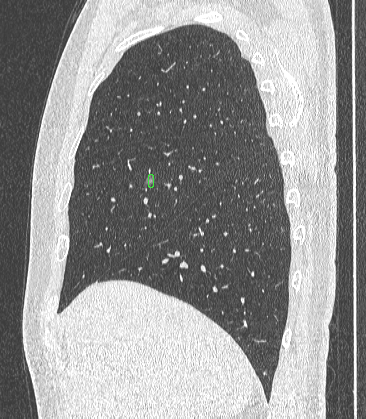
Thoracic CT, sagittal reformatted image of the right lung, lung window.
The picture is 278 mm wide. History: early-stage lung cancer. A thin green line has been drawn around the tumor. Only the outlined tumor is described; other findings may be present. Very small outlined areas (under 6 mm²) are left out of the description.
There is a nodule within the mid right lung, with aerated lung around it, measuring about 9 by 4 mm on this plane. This plane passes near the tumor's edge.